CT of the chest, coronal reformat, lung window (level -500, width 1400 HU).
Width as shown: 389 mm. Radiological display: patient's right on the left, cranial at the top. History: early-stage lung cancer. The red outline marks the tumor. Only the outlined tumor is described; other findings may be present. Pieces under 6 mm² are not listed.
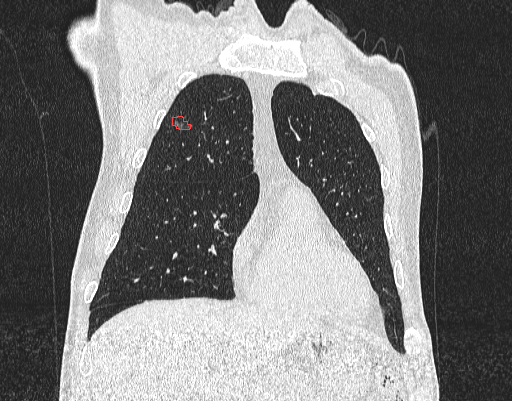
- Findings: A ground-glass nodule is seen in the right lung, surrounded by aerated lung; it measures about 15 x 9 mm here.
- Impression: This is the known early-stage lung cancer.